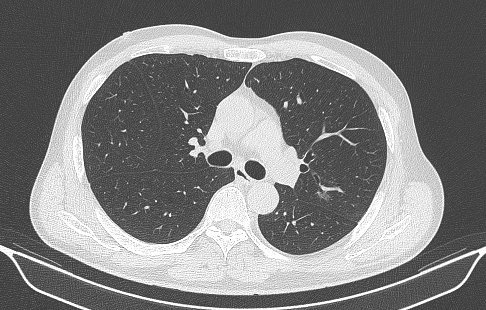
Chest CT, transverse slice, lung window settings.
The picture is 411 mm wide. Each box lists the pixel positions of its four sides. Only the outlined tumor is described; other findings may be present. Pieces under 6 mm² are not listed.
{"findings": "Nodule in the mid left lung, surrounded by aerated lung, toward the back, about 13 x 10 mm in this plane.", "position": "left=317, top=190, right=330, bottom=202.", "impression": "Concerning for primary lung cancer."}